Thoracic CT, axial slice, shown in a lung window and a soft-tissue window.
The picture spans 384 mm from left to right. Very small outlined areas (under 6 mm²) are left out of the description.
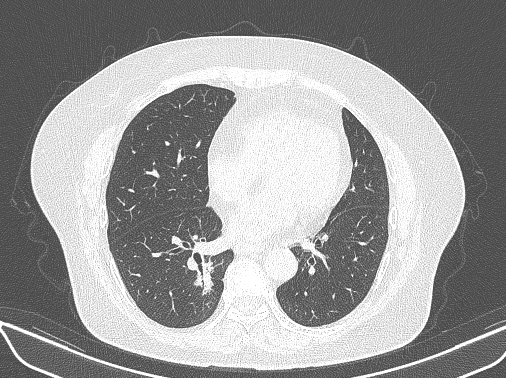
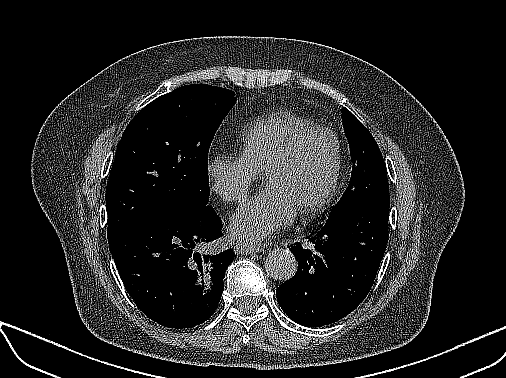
Findings: A solid lesion is seen in the right lung, posteriorly; it measures about 28 by 21 mm here.
Impression: Primary lung cancer should be considered.